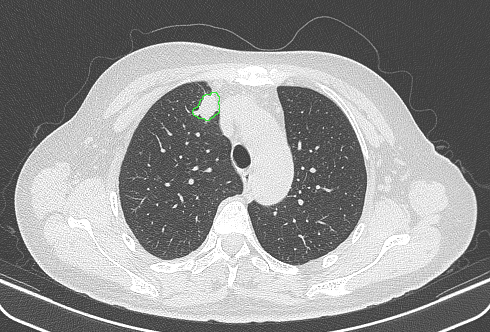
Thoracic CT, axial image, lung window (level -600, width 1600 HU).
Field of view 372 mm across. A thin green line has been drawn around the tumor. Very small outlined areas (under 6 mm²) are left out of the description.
A solid nodule is seen within the upper right lung, anteriorly; it measures about 23 by 16 mm here. Primary lung cancer should be considered.